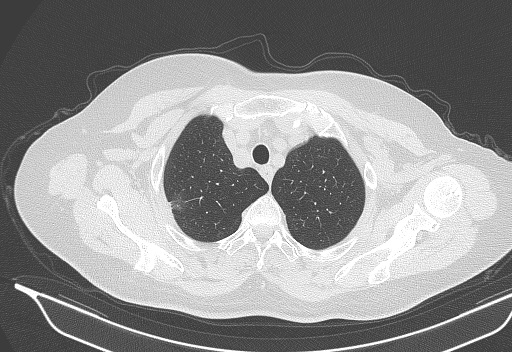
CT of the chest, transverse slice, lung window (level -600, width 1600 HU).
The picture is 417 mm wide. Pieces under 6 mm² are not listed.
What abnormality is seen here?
This slice shows a lesion within the upper right lung, about 1.6 x 1.4 cm. Primary lung cancer should be considered.